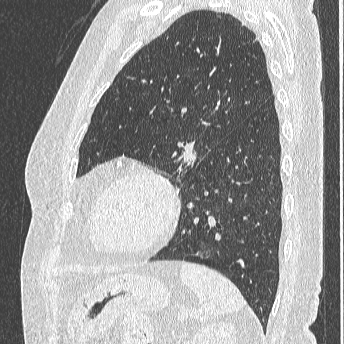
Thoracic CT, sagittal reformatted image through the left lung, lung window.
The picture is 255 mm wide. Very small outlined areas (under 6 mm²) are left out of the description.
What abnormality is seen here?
Solid nodule within the mid left lung, with aerated lung around it, about 20 x 13 mm in this plane. Suspicious for primary lung cancer.